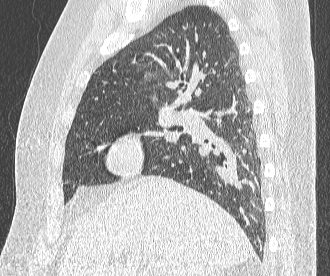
Thoracic CT, sagittal reformatted image of the right lung, lung window (level -600, width 1600 HU).
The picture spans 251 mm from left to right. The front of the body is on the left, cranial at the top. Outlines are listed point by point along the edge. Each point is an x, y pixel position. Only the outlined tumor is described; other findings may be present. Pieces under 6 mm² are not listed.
- Findings: A nodule is seen in the mid right lung, surrounded by aerated lung, toward the back; it measures about 14 x 9 mm here.
- Position: Its outline runs through (215, 108) (222, 109) (226, 113) (226, 115) (223, 117) (224, 121) (221, 124) (218, 123) (217, 121) (218, 117) (214, 111).
- Impression: Concerning for primary lung cancer.